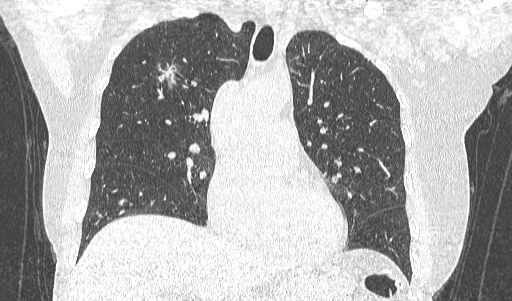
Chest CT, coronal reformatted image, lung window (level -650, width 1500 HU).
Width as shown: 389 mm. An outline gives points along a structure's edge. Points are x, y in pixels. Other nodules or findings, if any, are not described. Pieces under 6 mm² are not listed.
FINDINGS: Nodule in the upper right lung, surrounded by aerated lung, about 2.2 x 1.7 cm in this plane. Outline: (171, 62) (176, 63) (179, 74) (177, 76) (177, 81) (175, 85) (171, 89) (169, 89) (167, 85) (163, 84) (162, 86) (160, 86) (158, 78) (159, 70) (162, 67) (164, 68) (167, 63).
IMPRESSION: Primary lung cancer should be considered.